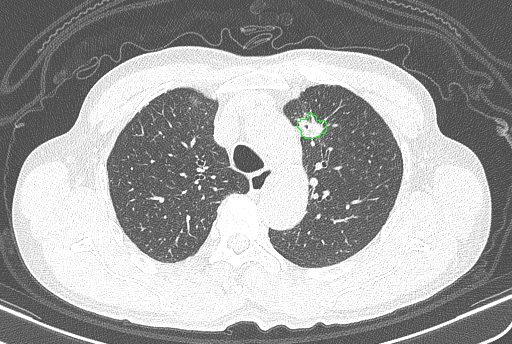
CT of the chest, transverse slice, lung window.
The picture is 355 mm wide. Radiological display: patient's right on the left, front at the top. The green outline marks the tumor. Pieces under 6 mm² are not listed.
On this image: There is a nodule within the upper left lung, anteriorly, measuring about 20 by 17 mm on this slice.
Summary: Primary lung cancer should be considered.